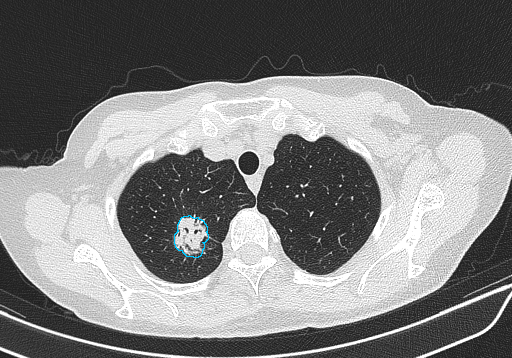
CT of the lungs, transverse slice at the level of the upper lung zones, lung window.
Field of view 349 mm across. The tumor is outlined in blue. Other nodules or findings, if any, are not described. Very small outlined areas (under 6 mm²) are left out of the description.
This slice shows a solid nodule in the upper right lung, about 29 by 24 mm. Suspicious for primary lung cancer.